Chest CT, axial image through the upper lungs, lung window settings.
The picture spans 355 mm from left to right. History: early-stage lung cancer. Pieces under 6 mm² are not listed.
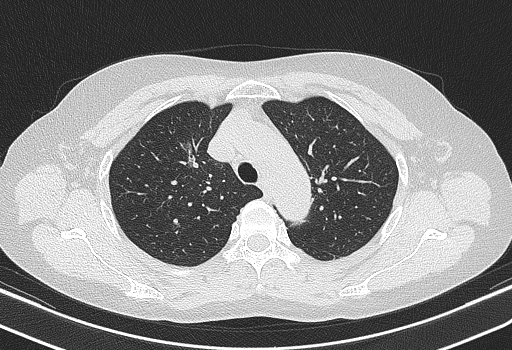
FINDINGS: This slice shows a nodule in the upper right lung, surrounded by aerated lung, about 19 x 10 mm.
Summary: This is the known early-stage lung cancer.